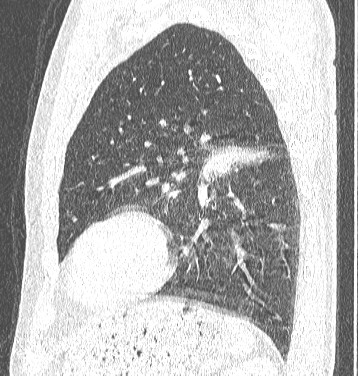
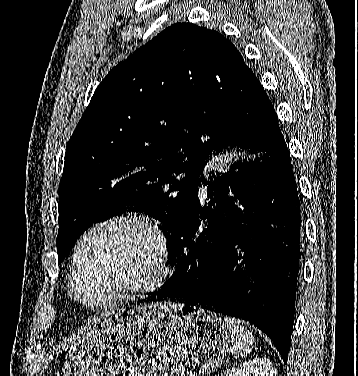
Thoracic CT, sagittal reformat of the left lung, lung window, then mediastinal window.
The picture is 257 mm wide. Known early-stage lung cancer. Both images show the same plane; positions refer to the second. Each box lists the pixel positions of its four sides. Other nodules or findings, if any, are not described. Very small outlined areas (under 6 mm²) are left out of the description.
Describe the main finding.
This plane shows a solid mass in the mid left lung, surrounded by aerated lung, posteriorly, about 37 by 26 mm. In keeping with the known early-stage lung cancer.
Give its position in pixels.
Its bounding box is left=205, top=143, right=252, bottom=180.